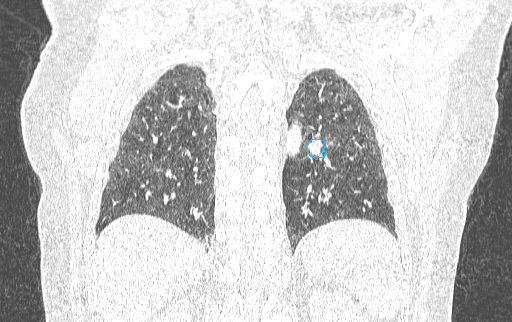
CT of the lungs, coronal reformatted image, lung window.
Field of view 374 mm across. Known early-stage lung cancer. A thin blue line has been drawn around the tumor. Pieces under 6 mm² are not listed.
Findings: This plane shows a solid nodule within the left lung, with aerated lung around it, about 16 x 14 mm.
Conclusion: This is the known early-stage lung cancer.